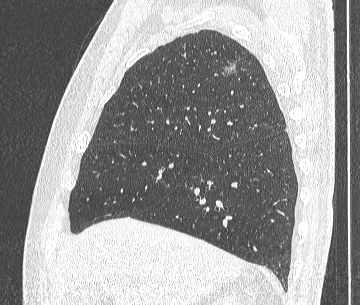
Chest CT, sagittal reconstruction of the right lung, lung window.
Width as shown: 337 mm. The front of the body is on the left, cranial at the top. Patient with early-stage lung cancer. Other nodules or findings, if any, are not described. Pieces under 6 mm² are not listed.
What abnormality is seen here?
There is a nodule within the upper right lung, with aerated lung around it, posteriorly, measuring about 1.7 x 1.4 cm on this plane. In keeping with the known early-stage lung cancer.